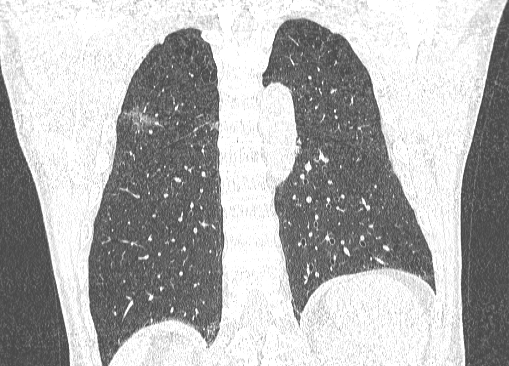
CT of the lungs, coronal reconstruction, lung window (level -700, width 1500 HU).
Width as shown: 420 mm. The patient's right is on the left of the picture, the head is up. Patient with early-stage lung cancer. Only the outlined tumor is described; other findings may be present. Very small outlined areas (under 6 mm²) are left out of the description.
Findings: There is a nodule within the right lung, with aerated lung around it, measuring about 26 x 21 mm on this plane.
IMPRESSION: In keeping with the known early-stage lung cancer.